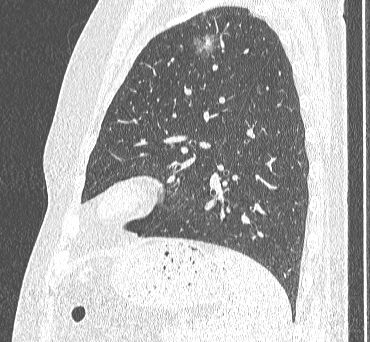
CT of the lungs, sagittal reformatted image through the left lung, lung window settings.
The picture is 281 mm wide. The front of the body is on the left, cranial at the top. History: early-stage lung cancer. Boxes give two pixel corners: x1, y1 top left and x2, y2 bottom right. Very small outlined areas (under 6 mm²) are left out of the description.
Description: Nodule within the upper left lung, with aerated lung around it, about 24 by 19 mm in this plane. Location on the image: x1=194 y1=32 x2=216 y2=60.
Summary: This is the known early-stage lung cancer.